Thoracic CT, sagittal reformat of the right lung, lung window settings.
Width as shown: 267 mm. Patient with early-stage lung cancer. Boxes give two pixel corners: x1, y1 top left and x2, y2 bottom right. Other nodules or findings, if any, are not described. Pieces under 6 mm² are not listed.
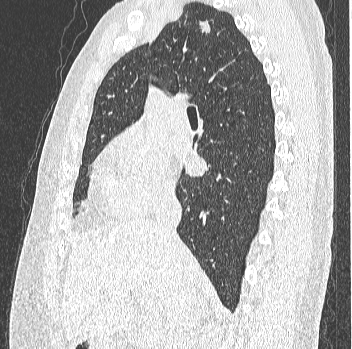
There is a solid nodule within the upper right lung, measuring about 13 by 9 mm on this plane. It lies within x1=199 y1=21 x2=211 y2=35. In keeping with the known early-stage lung cancer.